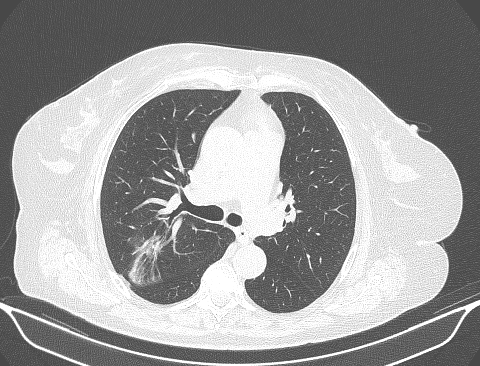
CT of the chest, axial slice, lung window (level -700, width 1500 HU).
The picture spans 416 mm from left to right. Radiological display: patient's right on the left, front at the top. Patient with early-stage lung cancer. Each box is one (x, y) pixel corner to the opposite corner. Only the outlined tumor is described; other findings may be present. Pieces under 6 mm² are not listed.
FINDINGS: Nodule in the right lung, surrounded by aerated lung, toward the back, about 26 x 20 mm in this plane. Location on the image: (142, 234) to (167, 259).
Impression: This is the known early-stage lung cancer.